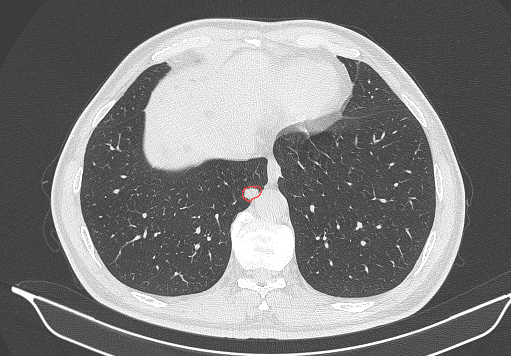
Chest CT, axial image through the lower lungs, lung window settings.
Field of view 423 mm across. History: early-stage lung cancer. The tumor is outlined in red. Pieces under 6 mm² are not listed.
Description: A solid nodule is seen in the lower right lung; it measures about 1.6 x 1.1 cm here.
Conclusion: This is the known early-stage lung cancer.